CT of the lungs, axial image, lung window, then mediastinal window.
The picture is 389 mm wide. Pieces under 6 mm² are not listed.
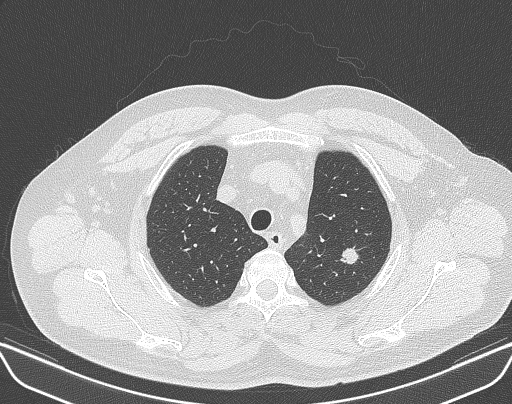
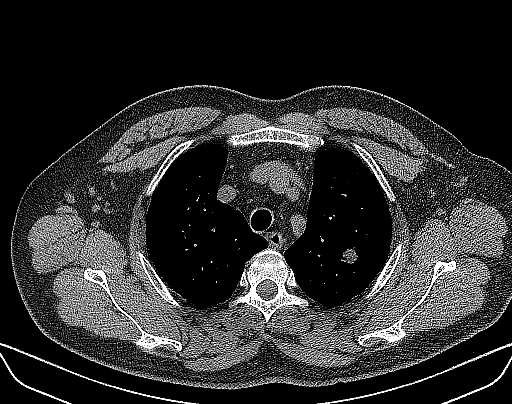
FINDINGS: Solid nodule in the upper left lung, surrounded by aerated lung, about 15 by 13 mm in this plane.
Impression: Suspicious for primary lung cancer.